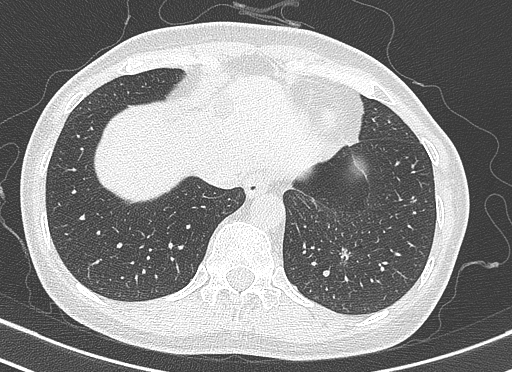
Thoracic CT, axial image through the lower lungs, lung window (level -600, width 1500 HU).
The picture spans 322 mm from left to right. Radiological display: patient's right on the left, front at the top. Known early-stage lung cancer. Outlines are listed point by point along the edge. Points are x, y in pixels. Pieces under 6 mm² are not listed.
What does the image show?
There is a nodule within the lower left lung, with aerated lung around it, toward the back, measuring about 11 x 8 mm on this slice. In keeping with the known early-stage lung cancer.
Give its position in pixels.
Its edge follows 341,249 346,249 350,254 350,257 344,264 340,263 340,260 342,258 342,255 340,253.